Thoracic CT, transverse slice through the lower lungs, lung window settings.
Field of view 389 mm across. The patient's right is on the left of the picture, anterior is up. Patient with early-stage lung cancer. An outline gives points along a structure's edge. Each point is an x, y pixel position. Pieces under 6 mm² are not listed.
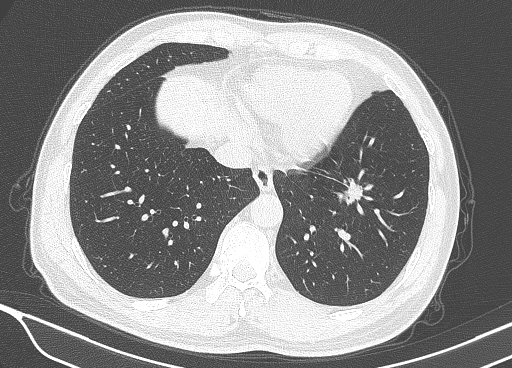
On this image: A solid nodule is seen in the lower left lung, surrounded by aerated lung; it measures about 2.9 x 2.4 cm here. Outline: 349,178 363,188 368,185 372,187 369,190 362,191 360,197 366,199 366,201 360,197 357,201 358,207 355,201 349,205 345,203 344,199 340,201 335,194 337,191 342,194 347,189 349,185 347,179.
IMPRESSION: This is the known early-stage lung cancer.